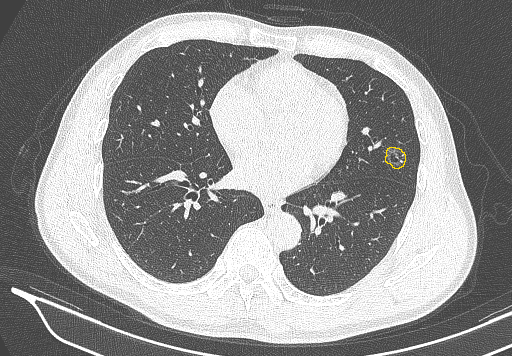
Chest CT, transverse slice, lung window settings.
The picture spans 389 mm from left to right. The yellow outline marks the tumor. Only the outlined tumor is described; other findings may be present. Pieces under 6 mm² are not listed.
There is a nodule in the left lung, surrounded by aerated lung, measuring about 17 by 14 mm on this slice. Primary lung cancer should be considered.